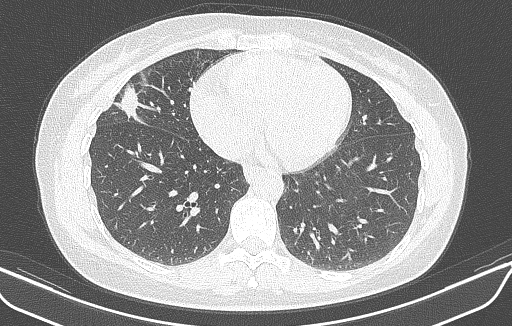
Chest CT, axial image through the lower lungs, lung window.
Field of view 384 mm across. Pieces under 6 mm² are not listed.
FINDINGS: A solid nodule is seen within the lower right lung, anteriorly; it measures about 22 x 17 mm here.
Conclusion: Concerning for primary lung cancer.